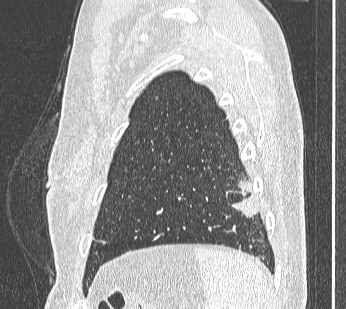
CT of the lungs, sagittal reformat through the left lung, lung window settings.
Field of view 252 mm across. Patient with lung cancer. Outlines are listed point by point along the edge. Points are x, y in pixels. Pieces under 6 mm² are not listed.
{"findings": "There is a lesion within the lower left lung, posteriorly, measuring about 30 by 21 mm on this plane.", "position": "(243, 178) (249, 178) (252, 181) (256, 187) (257, 197) (261, 200) (260, 209) (254, 215) (249, 217) (242, 215) (242, 213) (239, 210) (235, 209) (234, 206) (237, 205) (243, 198) (243, 196) (237, 191) (237, 187).", "impression": "This is the known lung cancer."}